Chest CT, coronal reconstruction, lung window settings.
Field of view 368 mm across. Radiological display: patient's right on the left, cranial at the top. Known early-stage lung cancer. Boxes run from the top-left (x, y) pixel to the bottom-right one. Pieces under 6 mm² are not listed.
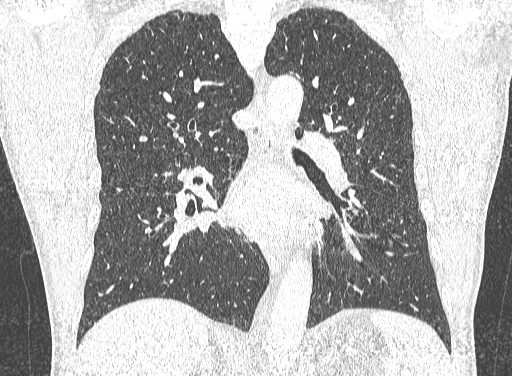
{"findings": "This plane shows a nodule in the mid left lung, surrounded by aerated lung, about 7 by 6 mm. Only the margin of the tumor lies in this plane.", "position": "It lies within (358, 128) to (364, 135)."}